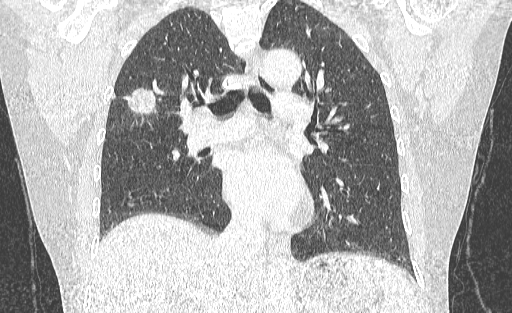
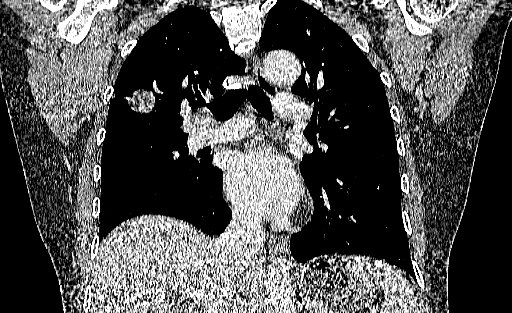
Thoracic CT, coronal reformatted image, lung window, then mediastinal window.
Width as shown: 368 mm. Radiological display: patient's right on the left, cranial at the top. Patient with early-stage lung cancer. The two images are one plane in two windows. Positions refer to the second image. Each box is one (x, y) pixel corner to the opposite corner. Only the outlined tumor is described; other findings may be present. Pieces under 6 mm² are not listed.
FINDINGS: This plane shows a solid nodule in the right lung, surrounded by aerated lung, about 23 x 22 mm. It has a median CT number of about 30 HU. Position: (128, 86) to (156, 116).
Summary: This is the known early-stage lung cancer.